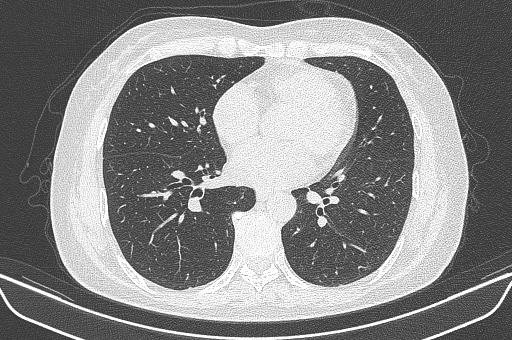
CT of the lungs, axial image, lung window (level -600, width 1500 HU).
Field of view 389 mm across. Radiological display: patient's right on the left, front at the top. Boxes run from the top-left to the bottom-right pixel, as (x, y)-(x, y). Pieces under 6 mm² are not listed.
Findings: Nodule in the left lung, surrounded by aerated lung, posteriorly, about 11 x 9 mm in this plane. The tumor is larger on the slices above. Position: (359, 259)-(371, 270).